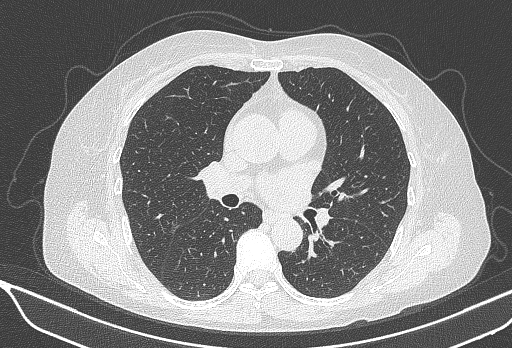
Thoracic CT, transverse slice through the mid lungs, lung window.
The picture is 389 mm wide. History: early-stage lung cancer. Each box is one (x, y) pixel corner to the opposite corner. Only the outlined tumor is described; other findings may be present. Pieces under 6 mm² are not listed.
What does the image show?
Nodule in the mid right lung, surrounded by aerated lung, about 10 by 8 mm in this plane. This is the known early-stage lung cancer.
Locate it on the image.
It lies within (171, 222) to (180, 233).